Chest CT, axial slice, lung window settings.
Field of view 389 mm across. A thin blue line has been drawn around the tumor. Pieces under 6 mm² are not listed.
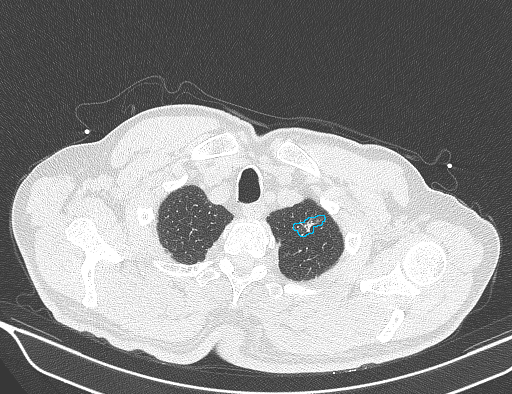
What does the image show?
There is a nodule in the upper left lung, surrounded by aerated lung, measuring about 25 x 12 mm on this slice. Primary lung cancer should be considered.